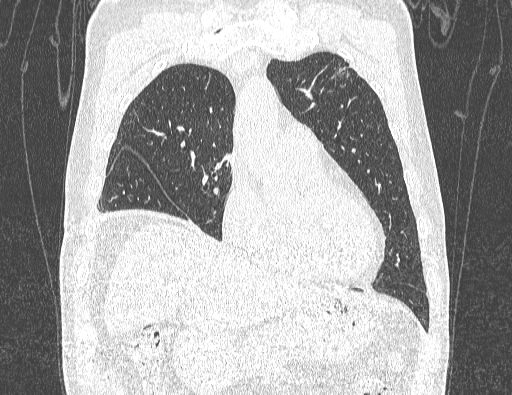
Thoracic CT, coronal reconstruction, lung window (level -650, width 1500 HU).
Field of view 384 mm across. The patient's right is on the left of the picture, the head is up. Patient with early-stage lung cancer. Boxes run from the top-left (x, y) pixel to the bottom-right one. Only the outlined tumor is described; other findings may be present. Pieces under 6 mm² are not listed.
Findings: There is a nodule within the upper left lung, with aerated lung around it, measuring about 15 by 9 mm on this plane. Position: (333, 71) to (351, 79).
IMPRESSION: In keeping with the known early-stage lung cancer.